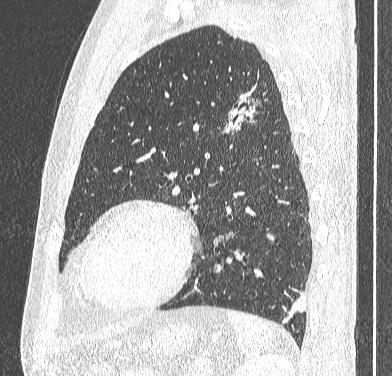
Chest CT, sagittal reformatted image through the left lung, lung window settings.
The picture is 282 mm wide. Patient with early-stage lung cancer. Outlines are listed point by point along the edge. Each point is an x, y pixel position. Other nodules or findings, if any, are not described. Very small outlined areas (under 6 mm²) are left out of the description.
FINDINGS: A nodule is seen within the left lung, with aerated lung around it; it measures about 38 by 20 mm here. Its edge follows (242, 90) (250, 90) (253, 99) (256, 102) (258, 102) (258, 105) (254, 107) (253, 113) (254, 120) (246, 123) (244, 127) (240, 129) (237, 135) (234, 135) (232, 133) (224, 135) (223, 131) (228, 126) (229, 119) (228, 113) (238, 97) (241, 96).
IMPRESSION: This is the known early-stage lung cancer.